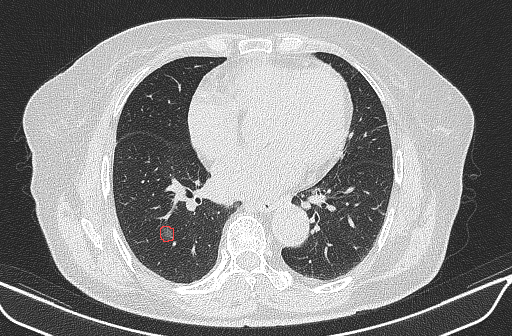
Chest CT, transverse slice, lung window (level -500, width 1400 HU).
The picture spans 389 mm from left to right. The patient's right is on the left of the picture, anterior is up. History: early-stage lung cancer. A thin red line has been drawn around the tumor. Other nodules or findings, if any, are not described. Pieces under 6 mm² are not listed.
Description: A nodule is seen in the lower right lung, surrounded by aerated lung, posteriorly; it measures about 1.2 x 1.1 cm here.
Summary: This is the known early-stage lung cancer.